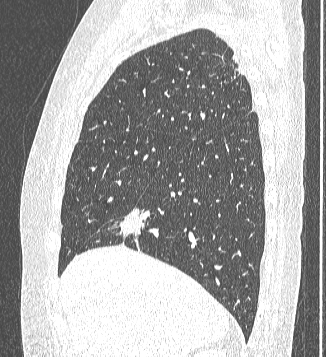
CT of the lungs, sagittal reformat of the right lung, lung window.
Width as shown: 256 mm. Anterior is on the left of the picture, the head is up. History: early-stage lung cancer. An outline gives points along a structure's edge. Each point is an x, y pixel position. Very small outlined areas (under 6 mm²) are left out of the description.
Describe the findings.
There is a solid nodule in the lower right lung, surrounded by aerated lung, measuring about 28 x 20 mm on this plane. This is the known early-stage lung cancer.
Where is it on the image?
Outline: 132,209 140,209 142,213 147,213 148,217 145,219 145,224 143,225 141,232 135,233 133,237 124,236 122,237 120,235 119,223 121,221 121,219 125,218 126,214 131,212.